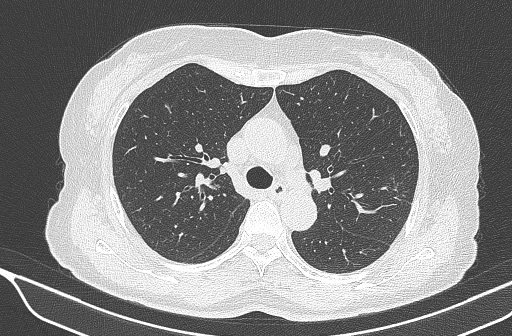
Chest CT, transverse slice, lung window (level -600, width 1500 HU).
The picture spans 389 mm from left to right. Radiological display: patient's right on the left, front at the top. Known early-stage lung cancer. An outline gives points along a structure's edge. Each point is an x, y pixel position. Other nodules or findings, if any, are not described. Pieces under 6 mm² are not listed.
Description: There is a nodule within the left lung, with aerated lung around it, measuring about 12 by 11 mm on this slice. This slice lies near the upper end of the tumor. Outline: (389, 178) (392, 178) (394, 183) (395, 182) (399, 183) (399, 186) (396, 191) (387, 189).